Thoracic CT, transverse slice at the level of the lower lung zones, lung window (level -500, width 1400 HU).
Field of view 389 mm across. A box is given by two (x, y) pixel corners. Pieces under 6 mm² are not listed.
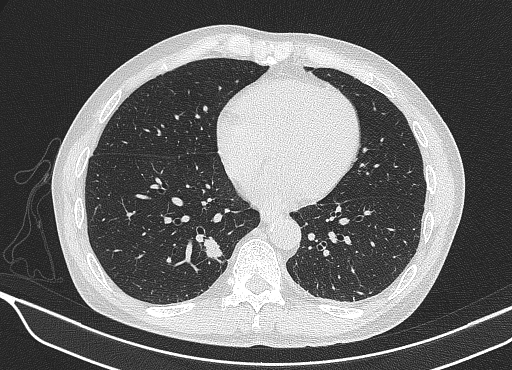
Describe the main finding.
Solid nodule in the lower right lung, posteriorly, about 19 x 12 mm in this plane. Suspicious for primary lung cancer.
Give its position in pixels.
Location on the image: (203, 237)-(222, 258).